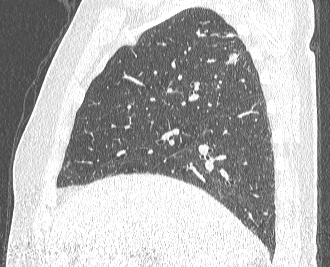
CT of the lungs, sagittal reconstruction of the right lung, lung window.
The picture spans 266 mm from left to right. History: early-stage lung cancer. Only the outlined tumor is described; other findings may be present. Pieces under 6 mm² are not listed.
Findings: Lesion in the upper right lung, surrounded by aerated lung, posteriorly, about 16 x 12 mm in this plane.
IMPRESSION: This is the known early-stage lung cancer.